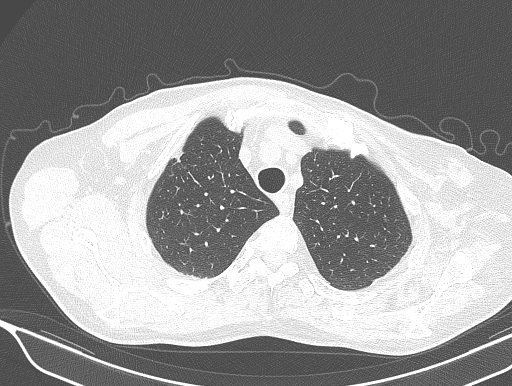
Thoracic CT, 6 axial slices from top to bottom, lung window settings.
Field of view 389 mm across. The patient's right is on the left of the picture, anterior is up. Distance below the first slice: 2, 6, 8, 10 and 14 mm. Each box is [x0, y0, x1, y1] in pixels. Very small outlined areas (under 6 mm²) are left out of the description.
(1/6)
This slice shows a nodule in the upper right lung, surrounded by aerated lung, toward the back, about 7 by 5 mm. This slice lies near the upper end of the tumor. Position: [161, 236, 169, 243].
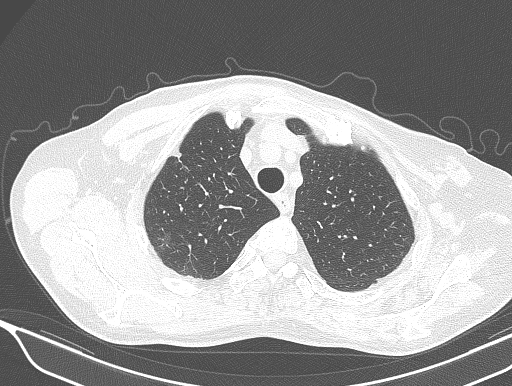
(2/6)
At this level it is about 11 x 9 mm. The tumor is larger on the slices below. Position: [160, 233, 170, 246].
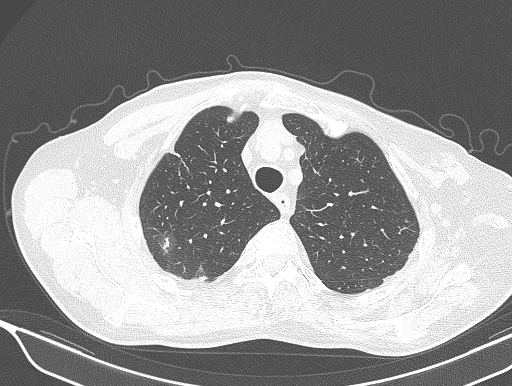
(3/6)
At this level it is about 18 by 15 mm. It lies within [157, 231, 175, 253].
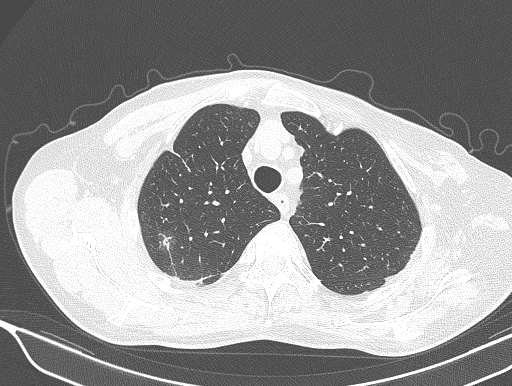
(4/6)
It measures about 17 x 13 mm on this slice. Position: [158, 232, 175, 252].
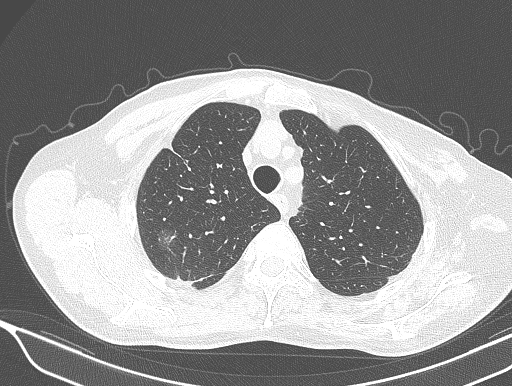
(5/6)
At this level it is about 15 x 13 mm. Position: [159, 231, 176, 248].
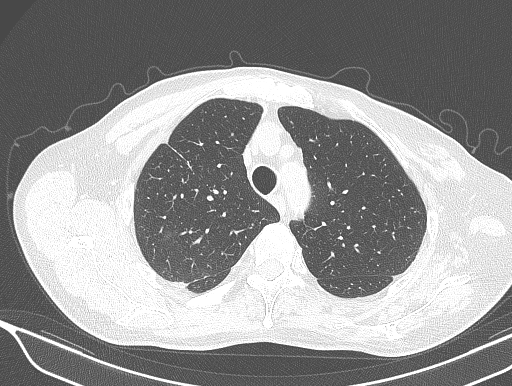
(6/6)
At this level it is about 9 by 6 mm. This slice lies near the lower end of the tumor. Location on the image: [163, 231, 170, 242].
IMPRESSION: The nodule measures 18 by 15 mm at its widest and spans 16 mm craniocaudally. Suspicious for primary lung cancer.